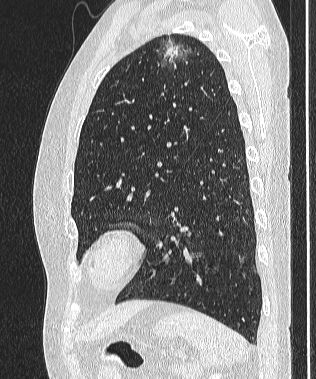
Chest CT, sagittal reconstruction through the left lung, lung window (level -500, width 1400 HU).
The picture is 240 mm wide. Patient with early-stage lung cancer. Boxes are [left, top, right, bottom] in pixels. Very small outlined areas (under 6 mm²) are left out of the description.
{"findings": "There is a nodule in the upper left lung, measuring about 29 x 27 mm on this plane.", "position": "Its bounding box is [156, 33, 190, 70].", "impression": "In keeping with the known early-stage lung cancer."}